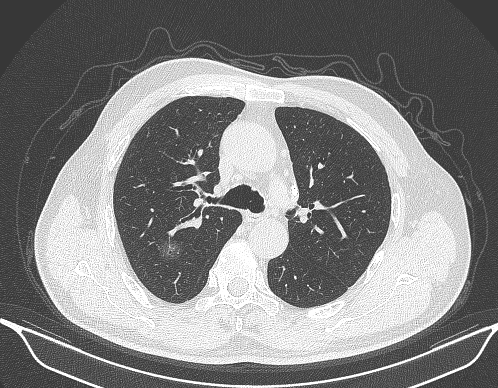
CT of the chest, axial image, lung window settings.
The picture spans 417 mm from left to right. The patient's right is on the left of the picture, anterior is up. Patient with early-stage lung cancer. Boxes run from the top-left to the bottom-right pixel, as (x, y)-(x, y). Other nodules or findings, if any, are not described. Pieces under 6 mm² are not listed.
Findings: Pure ground-glass nodule in the right lung, surrounded by aerated lung, toward the back, about 22 x 21 mm in this plane. It lies within (159, 239)-(182, 261).
IMPRESSION: This is the known early-stage lung cancer.